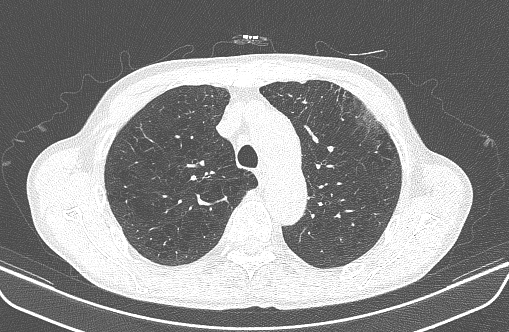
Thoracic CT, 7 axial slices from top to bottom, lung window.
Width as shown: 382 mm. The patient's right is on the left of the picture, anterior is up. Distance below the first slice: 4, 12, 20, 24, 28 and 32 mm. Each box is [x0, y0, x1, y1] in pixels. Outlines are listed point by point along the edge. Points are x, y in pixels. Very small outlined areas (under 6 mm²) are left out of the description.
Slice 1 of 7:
Mass in the upper left lung, toward the front, about 41 x 20 mm in this plane. Outline: 339,89 345,90 362,105 366,106 374,115 375,118 374,127 371,131 364,132 356,129 348,118 337,111 336,107 332,103 331,97 332,94.
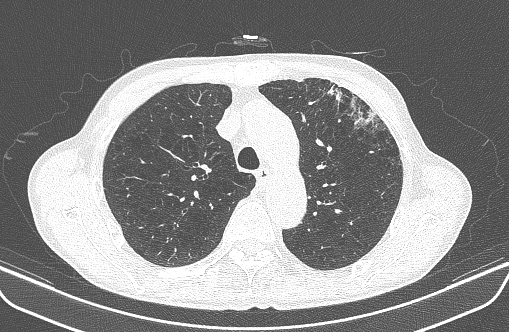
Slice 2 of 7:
The mass measures about 58 x 22 mm here. Its outline runs through 328,87 339,90 347,90 352,95 357,96 365,105 369,106 378,114 378,123 382,126 381,129 387,136 385,138 382,136 379,138 376,136 367,138 361,132 356,131 347,119 335,111 334,104 327,100 326,89.
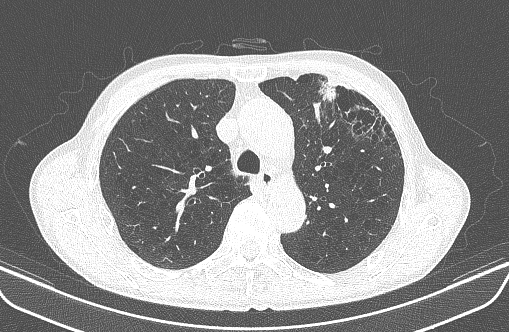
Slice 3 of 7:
It measures about 7.0 x 2.8 cm on this slice. Its edge follows 326,78 331,78 339,84 355,89 369,98 372,101 373,106 378,110 379,115 388,122 394,134 393,140 386,145 374,144 369,138 363,135 356,134 343,119 338,118 328,108 327,101 320,94 319,91 321,82.
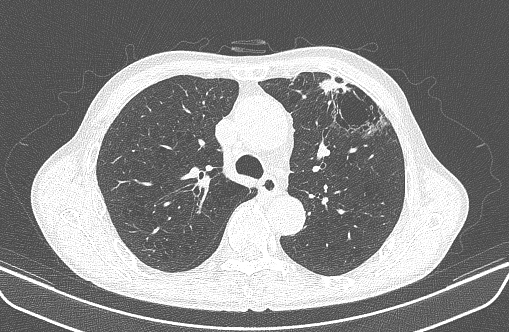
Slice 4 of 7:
Mass within the left lung, toward the front, about 64 by 39 mm in this plane. It lies within [317, 77, 389, 139].
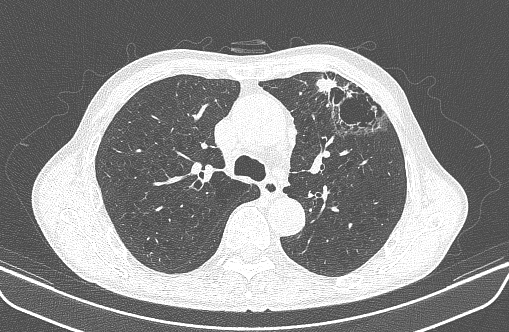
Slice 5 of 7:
It measures about 6.5 x 4.0 cm on this slice. It lies within [316, 76, 390, 140].
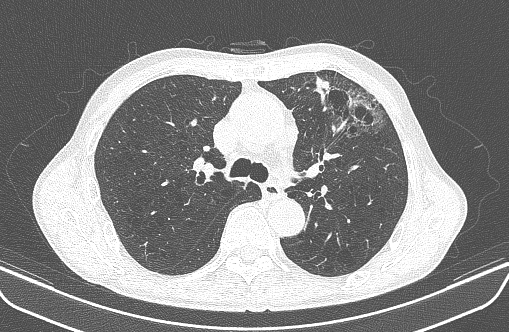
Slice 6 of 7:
Mass within the left lung, with aerated lung around it, anteriorly, about 6.2 x 3.7 cm in this plane. Its bounding box is [316, 79, 387, 137].
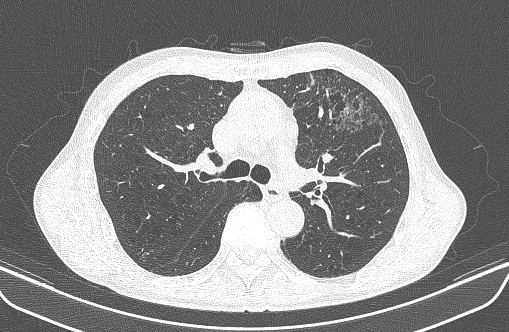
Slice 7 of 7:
It measures about 51 x 33 mm on this slice. Its edge follows 323,81 330,82 336,88 337,95 332,100 335,103 341,100 340,94 343,90 352,90 355,94 352,103 371,117 371,126 362,129 351,121 345,133 337,133 332,127 332,109 327,106 329,101 318,91 318,86.
Summary: Mass measuring 65 x 40 mm on its widest slice and 45 mm from top to bottom, volume about 46 mL. Suspicious for primary lung cancer.